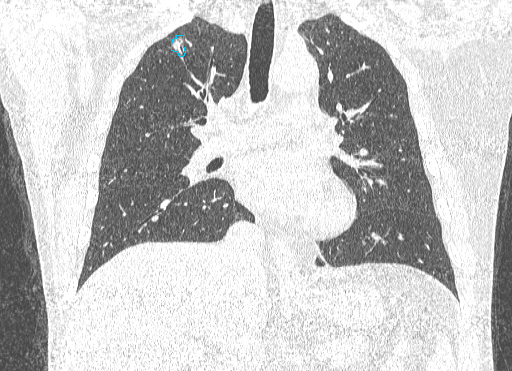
CT of the lungs, coronal reconstruction, lung window (level -700, width 1500 HU).
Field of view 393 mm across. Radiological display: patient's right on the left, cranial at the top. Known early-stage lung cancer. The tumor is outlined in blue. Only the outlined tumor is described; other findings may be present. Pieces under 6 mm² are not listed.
Nodule within the upper right lung, with aerated lung around it, about 16 by 11 mm in this plane. This is the known early-stage lung cancer.